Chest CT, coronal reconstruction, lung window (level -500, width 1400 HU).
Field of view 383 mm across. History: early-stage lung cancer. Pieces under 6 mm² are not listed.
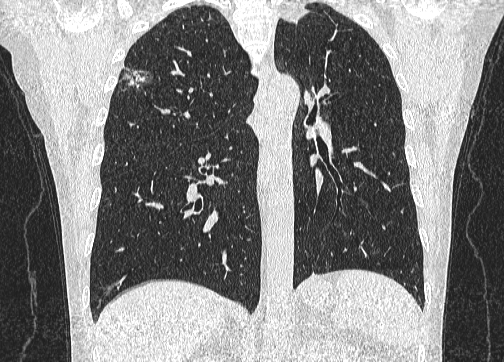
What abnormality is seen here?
This plane shows a nodule in the upper right lung, surrounded by aerated lung, about 2.9 x 2.2 cm. In keeping with the known early-stage lung cancer.